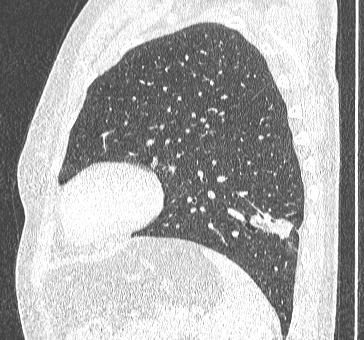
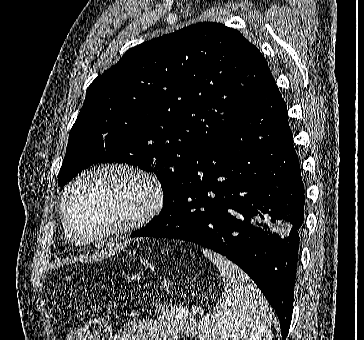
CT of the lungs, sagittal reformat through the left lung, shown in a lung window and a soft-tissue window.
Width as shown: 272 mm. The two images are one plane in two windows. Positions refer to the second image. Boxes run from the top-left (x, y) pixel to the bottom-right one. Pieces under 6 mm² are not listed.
Description: There is a mass in the lower left lung, surrounded by aerated lung, toward the back, measuring about 33 x 19 mm on this plane. Its bounding box is (250, 210) to (290, 240).
Summary: Concerning for primary lung cancer.